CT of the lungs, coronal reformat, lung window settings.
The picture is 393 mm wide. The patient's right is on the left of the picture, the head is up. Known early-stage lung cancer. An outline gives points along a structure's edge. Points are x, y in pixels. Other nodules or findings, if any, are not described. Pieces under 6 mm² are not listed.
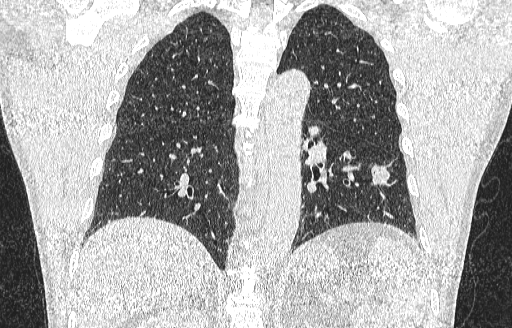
There is a solid nodule within the lower left lung, with aerated lung around it, measuring about 2.0 x 1.6 cm on this plane. Its outline runs through (374, 164) (385, 165) (388, 172) (387, 185) (375, 185) (371, 180) (371, 171). This is the known early-stage lung cancer.